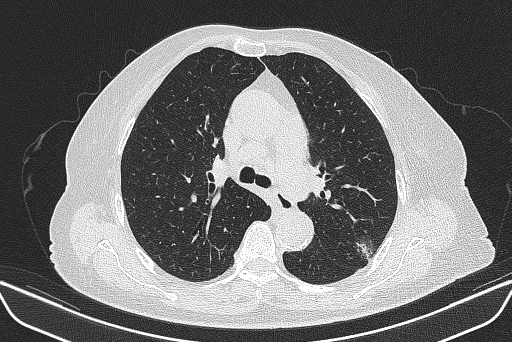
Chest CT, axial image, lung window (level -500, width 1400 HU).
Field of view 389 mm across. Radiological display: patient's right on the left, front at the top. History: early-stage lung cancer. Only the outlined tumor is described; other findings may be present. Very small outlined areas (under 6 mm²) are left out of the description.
On this image: A nodule is seen in the left lung, toward the back; it measures about 20 x 17 mm here.
Conclusion: In keeping with the known early-stage lung cancer.